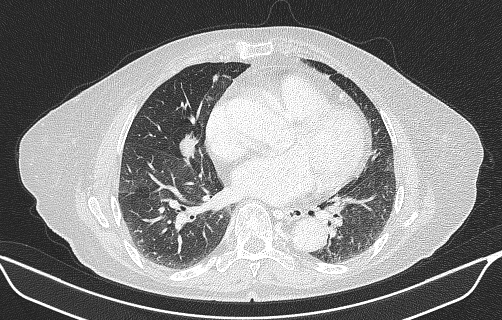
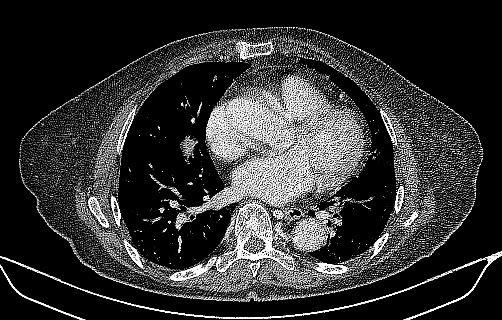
CT of the chest, transverse slice through the lower lungs, shown in a lung window and a soft-tissue window.
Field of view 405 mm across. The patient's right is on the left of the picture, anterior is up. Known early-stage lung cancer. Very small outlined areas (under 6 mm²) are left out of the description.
{"findings": "There is a solid nodule in the lower right lung, surrounded by aerated lung, measuring about 24 x 17 mm on this slice.", "appearance": "It has a median density of about 25 HU.", "impression": "This is the known early-stage lung cancer."}